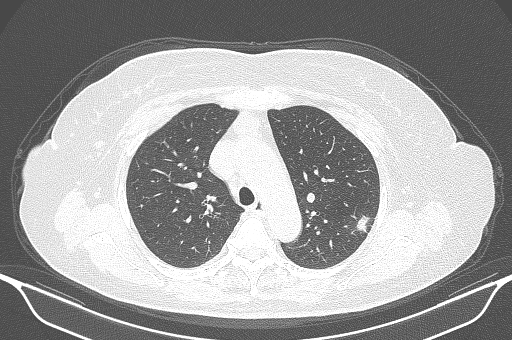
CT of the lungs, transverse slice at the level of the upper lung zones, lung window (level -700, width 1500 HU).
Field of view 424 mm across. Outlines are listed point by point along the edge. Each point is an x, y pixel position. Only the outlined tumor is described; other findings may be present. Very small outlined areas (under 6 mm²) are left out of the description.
On this image: This slice shows a solid nodule in the upper left lung, surrounded by aerated lung, posteriorly, about 14 by 11 mm. Outline: 364,216 367,217 368,219 368,224 366,225 367,226 366,229 364,230 356,229 355,226 358,223 357,222 358,219.
Impression: Primary lung cancer should be considered.